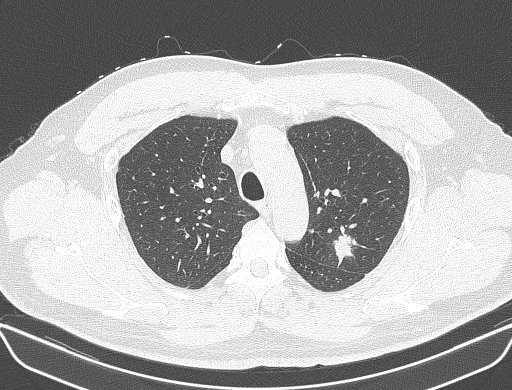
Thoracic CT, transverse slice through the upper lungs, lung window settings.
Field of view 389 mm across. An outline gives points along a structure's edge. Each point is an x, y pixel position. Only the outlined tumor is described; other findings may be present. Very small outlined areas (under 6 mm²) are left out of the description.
FINDINGS: A solid lesion is seen within the upper left lung, with aerated lung around it, posteriorly; it measures about 25 by 20 mm here. Its outline runs through (341, 233) (347, 235) (350, 233) (355, 243) (351, 248) (351, 251) (354, 254) (354, 256) (351, 258) (346, 255) (339, 263) (337, 254) (334, 251) (335, 248) (332, 243) (336, 240) (337, 237).
IMPRESSION: Primary lung cancer should be considered.